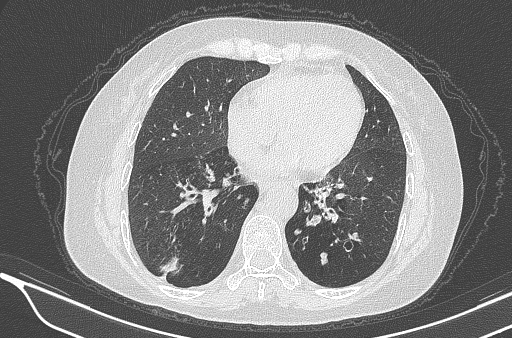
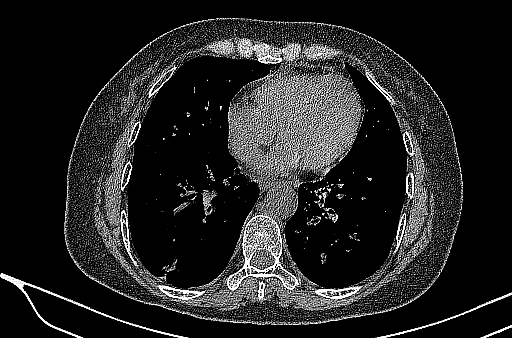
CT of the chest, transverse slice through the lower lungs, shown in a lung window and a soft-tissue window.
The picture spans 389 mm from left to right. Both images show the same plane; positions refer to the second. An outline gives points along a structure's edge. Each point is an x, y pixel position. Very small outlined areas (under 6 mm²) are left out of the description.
Description: This slice shows a nodule in the lower right lung, surrounded by aerated lung, toward the back, about 17 x 12 mm. Outline: 175,256 180,259 178,262 179,270 177,272 172,271 163,272 161,270 162,265.
Conclusion: Concerning for primary lung cancer.